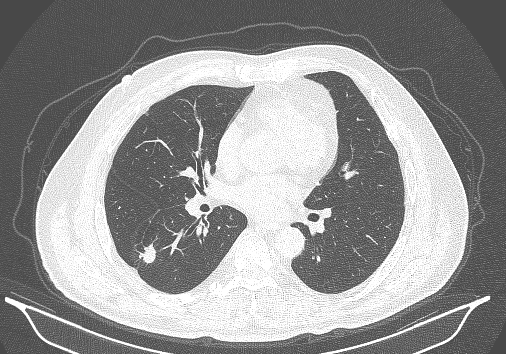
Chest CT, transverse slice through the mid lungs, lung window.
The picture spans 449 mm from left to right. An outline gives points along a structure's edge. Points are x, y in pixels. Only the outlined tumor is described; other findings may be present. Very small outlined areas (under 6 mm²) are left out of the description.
{"findings": "A solid nodule is seen within the mid right lung, with aerated lung around it, posteriorly; it measures about 1.8 x 1.6 cm here.", "position": "Its edge follows 149,245 153,246 154,250 157,253 155,255 156,257 150,263 146,263 140,258 139,255 140,253 144,252 145,247.", "impression": "Concerning for primary lung cancer."}